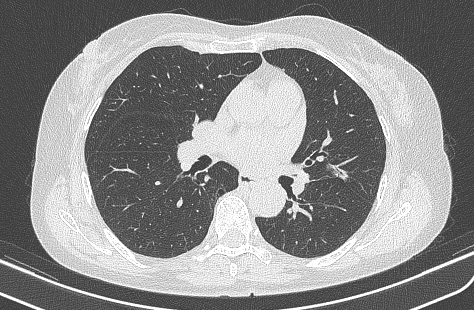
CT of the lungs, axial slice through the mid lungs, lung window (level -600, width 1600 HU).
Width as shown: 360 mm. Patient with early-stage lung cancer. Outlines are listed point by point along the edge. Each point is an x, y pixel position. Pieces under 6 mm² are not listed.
- Findings: This slice shows a nodule in the mid left lung, surrounded by aerated lung, about 18 x 13 mm.
- Position: 331,164 340,165 349,174 345,181 343,182 340,181 331,172 329,173 327,171 329,165.
- Impression: This is the known early-stage lung cancer.